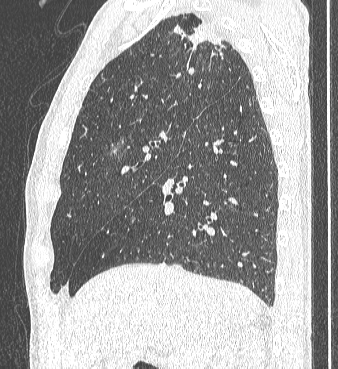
CT of the lungs, sagittal reformat through the right lung, lung window (level -650, width 1500 HU).
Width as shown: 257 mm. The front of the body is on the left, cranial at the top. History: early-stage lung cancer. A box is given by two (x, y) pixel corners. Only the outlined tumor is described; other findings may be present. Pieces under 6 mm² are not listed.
- Findings: Lesion within the mid right lung, with aerated lung around it, anteriorly, about 22 by 20 mm in this plane.
- Position: (103, 138)-(124, 161).
- Impression: In keeping with the known early-stage lung cancer.